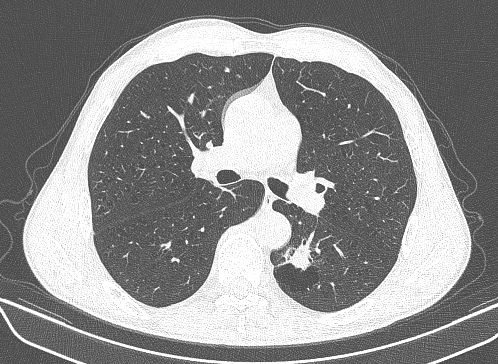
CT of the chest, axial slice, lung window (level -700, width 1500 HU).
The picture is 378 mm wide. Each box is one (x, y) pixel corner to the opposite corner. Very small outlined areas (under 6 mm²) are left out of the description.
Description: A solid nodule is seen within the mid left lung, posteriorly; it measures about 2.1 x 2.0 cm here. Its bounding box is (285, 244) to (312, 269).
Impression: Primary lung cancer should be considered.